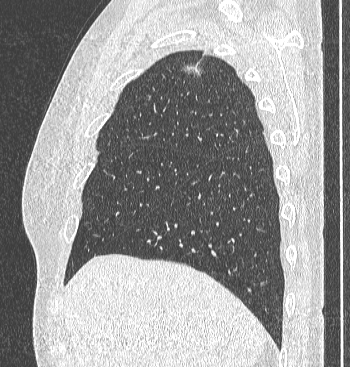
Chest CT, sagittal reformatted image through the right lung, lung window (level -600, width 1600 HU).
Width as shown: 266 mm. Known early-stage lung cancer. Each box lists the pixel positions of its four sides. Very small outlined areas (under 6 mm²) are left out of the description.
Description: There is a nodule within the right lung, with aerated lung around it, measuring about 14 x 9 mm on this plane. Location on the image: left=183, top=66, right=200, bottom=73.
IMPRESSION: In keeping with the known early-stage lung cancer.